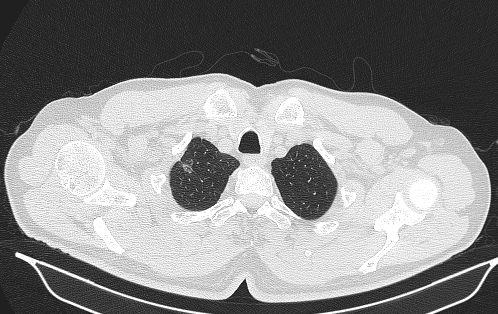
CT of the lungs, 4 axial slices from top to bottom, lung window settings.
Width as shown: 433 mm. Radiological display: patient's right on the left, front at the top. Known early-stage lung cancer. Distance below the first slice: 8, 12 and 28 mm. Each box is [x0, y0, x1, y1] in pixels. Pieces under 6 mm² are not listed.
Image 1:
This slice shows a nodule in the upper right lung, surrounded by aerated lung, about 16 by 15 mm.
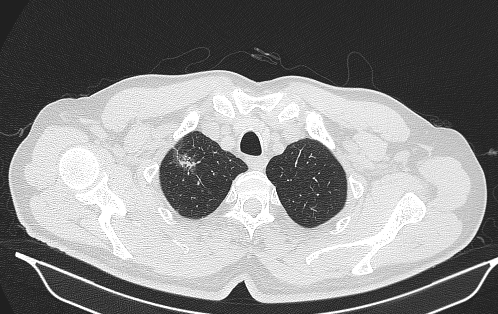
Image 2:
At this level it is about 28 by 18 mm.
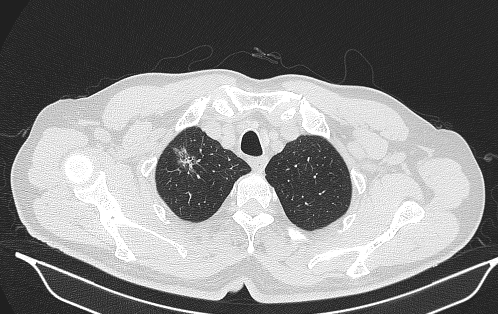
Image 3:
The nodule measures about 2.5 x 1.6 cm here.
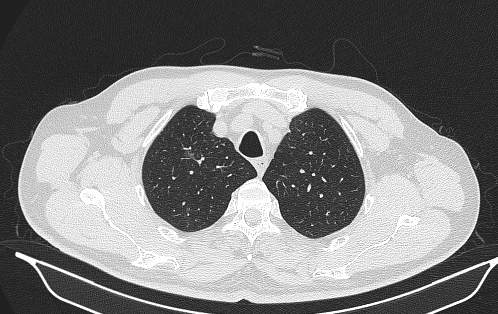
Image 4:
The nodule measures about 11 by 7 mm here. The tumor is larger on the slices above. Its bounding box is [185, 152, 196, 159].
Impression: The nodule measures 28 x 18 mm at its widest and spans 37 mm craniocaudally. In keeping with the known early-stage lung cancer.